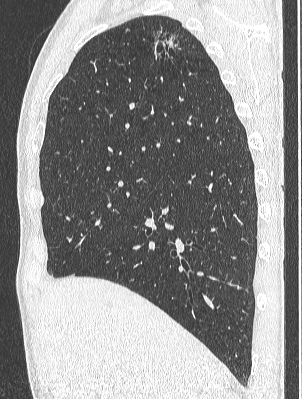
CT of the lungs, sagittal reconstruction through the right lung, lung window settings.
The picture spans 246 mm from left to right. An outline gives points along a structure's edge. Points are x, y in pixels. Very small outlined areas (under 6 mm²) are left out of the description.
On this image: This plane shows a lesion within the upper right lung, with aerated lung around it, about 28 x 25 mm. Outline: (160, 25) (163, 25) (168, 29) (170, 29) (172, 33) (178, 34) (177, 47) (172, 50) (172, 52) (169, 54) (168, 57) (162, 58) (160, 58) (158, 54) (154, 52) (154, 48) (150, 42) (152, 28) (158, 27).
Impression: Concerning for primary lung cancer.